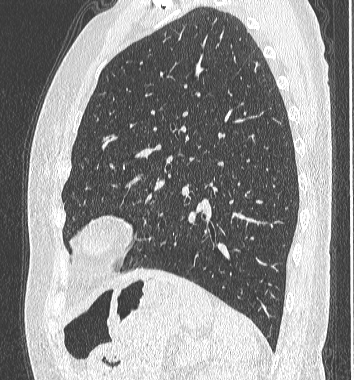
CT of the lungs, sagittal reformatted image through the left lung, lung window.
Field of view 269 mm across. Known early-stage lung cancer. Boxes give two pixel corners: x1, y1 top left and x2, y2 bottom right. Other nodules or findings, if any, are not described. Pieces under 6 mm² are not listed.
FINDINGS: A nodule is seen in the mid left lung, surrounded by aerated lung, toward the front; it measures about 1.4 x 1.1 cm here. Location on the image: x1=101 y1=134 x2=116 y2=146.
IMPRESSION: This is the known early-stage lung cancer.